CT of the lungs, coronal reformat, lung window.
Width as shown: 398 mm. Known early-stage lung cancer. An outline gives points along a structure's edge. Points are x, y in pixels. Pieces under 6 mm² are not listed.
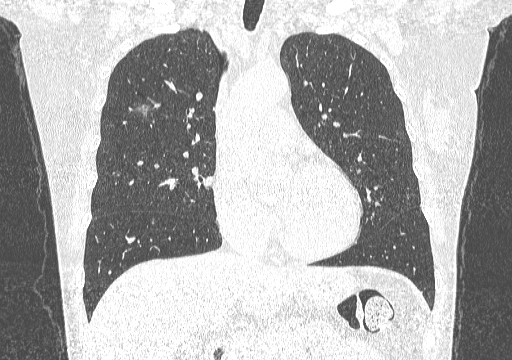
Findings: Nodule within the right lung, with aerated lung around it, about 2.0 x 1.6 cm in this plane. Its edge follows 133,102 145,102 153,105 154,110 152,112 152,115 149,115 148,113 146,116 137,115 131,116 130,105.
Conclusion: This is the known early-stage lung cancer.